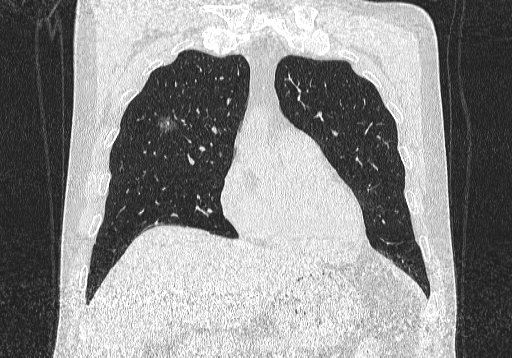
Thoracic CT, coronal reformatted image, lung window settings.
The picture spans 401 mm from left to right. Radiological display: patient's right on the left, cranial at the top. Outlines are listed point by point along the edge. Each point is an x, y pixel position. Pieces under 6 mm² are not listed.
FINDINGS: A ground-glass nodule is seen in the mid right lung, surrounded by aerated lung; it measures about 17 x 15 mm here. Outline: 163,114 170,114 171,118 174,120 174,122 176,124 176,129 172,133 166,132 164,133 162,131 161,132 159,131 158,123.
Impression: Primary lung cancer should be considered.